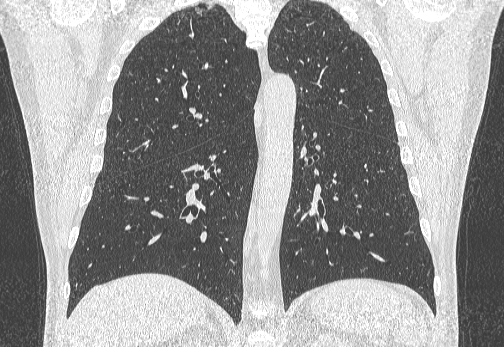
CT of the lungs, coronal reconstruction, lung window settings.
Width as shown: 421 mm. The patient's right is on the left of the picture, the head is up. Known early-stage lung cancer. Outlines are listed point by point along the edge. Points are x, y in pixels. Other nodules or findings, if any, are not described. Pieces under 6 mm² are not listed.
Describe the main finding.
A nodule is seen in the upper right lung; it measures about 2.0 x 1.0 cm here. In keeping with the known early-stage lung cancer.
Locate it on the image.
Outline: 208,4 214,6 213,11 209,13 205,13 204,15 199,16 192,11 192,8 195,6 202,8 203,10 205,6.